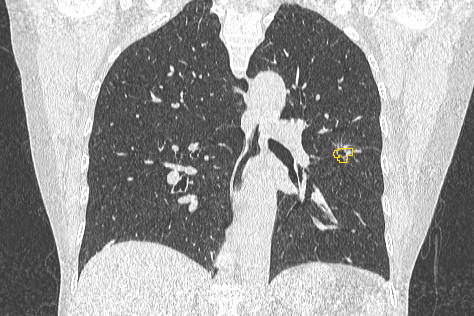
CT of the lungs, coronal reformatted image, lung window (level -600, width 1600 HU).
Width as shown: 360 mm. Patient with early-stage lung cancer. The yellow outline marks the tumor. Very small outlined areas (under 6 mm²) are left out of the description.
FINDINGS: Nodule in the mid left lung, surrounded by aerated lung, about 1.4 x 1.1 cm in this plane.
Conclusion: In keeping with the known early-stage lung cancer.